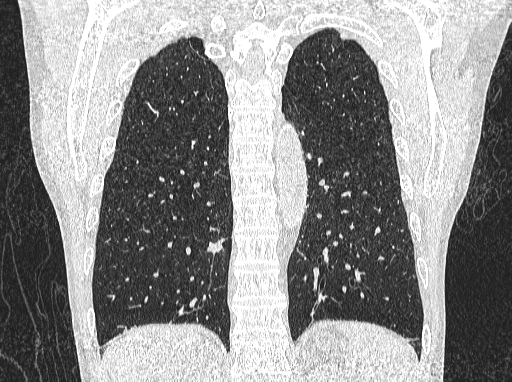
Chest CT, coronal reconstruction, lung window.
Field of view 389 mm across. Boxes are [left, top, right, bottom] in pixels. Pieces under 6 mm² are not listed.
Solid nodule in the lower right lung, about 12 by 12 mm in this plane. Position: [207, 242, 221, 256]. Suspicious for primary lung cancer.